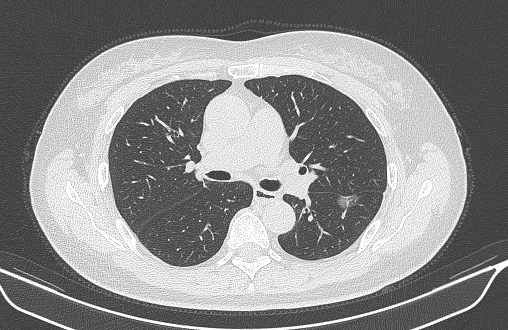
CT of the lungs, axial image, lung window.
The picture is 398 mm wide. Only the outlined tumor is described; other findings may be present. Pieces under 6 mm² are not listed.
This slice shows a nodule within the mid left lung, with aerated lung around it, about 1.6 x 1.3 cm. Primary lung cancer should be considered.